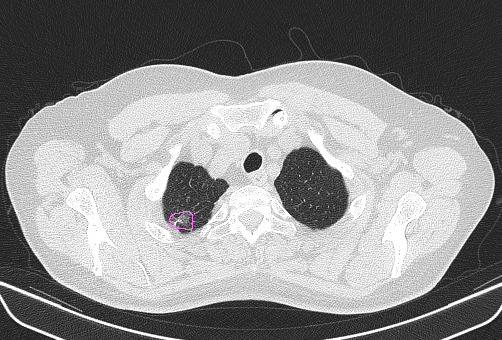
CT of the lungs, transverse slice, lung window (level -500, width 1400 HU).
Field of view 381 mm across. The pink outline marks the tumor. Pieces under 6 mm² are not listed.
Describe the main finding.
This slice shows a nodule within the upper right lung, about 18 by 16 mm. Concerning for primary lung cancer.